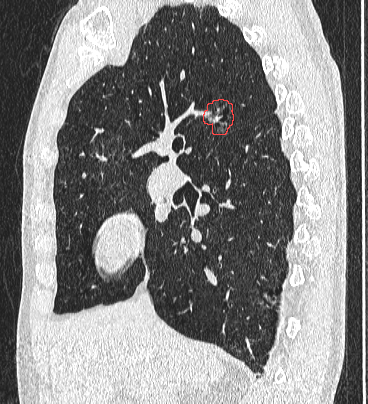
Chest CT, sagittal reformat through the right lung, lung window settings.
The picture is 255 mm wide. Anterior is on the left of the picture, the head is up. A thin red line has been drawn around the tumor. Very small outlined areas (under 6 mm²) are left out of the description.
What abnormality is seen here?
Nodule within the right lung, about 24 x 20 mm in this plane. Primary lung cancer should be considered.